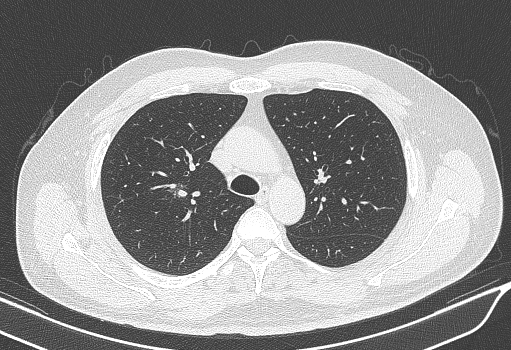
CT of the lungs, transverse slice, lung window (level -600, width 1500 HU).
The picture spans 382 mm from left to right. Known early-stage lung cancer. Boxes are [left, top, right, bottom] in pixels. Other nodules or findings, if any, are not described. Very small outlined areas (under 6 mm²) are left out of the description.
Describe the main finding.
Nodule in the upper right lung, surrounded by aerated lung, about 1.6 x 1.2 cm in this plane. This is the known early-stage lung cancer.
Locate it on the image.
Position: [166, 183, 185, 197].